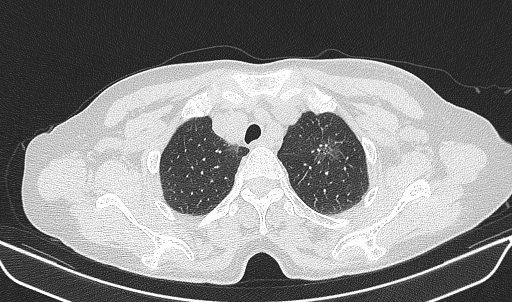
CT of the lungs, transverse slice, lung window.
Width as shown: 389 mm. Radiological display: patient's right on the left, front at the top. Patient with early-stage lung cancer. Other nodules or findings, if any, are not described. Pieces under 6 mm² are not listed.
- Findings: This slice shows a nodule within the upper left lung, with aerated lung around it, about 20 x 17 mm.
- Impression: In keeping with the known early-stage lung cancer.